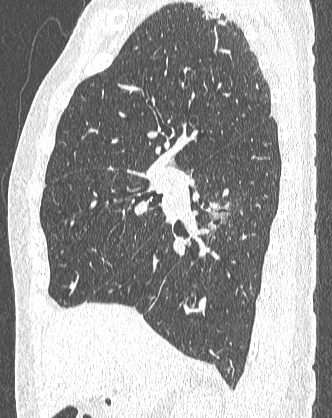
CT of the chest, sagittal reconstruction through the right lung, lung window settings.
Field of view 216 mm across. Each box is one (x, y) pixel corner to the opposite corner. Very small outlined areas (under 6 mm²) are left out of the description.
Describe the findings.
Lesion within the mid right lung, with aerated lung around it, posteriorly, about 2.2 x 1.4 cm in this plane. Suspicious for primary lung cancer.
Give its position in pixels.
It lies within (209, 197) to (231, 227).